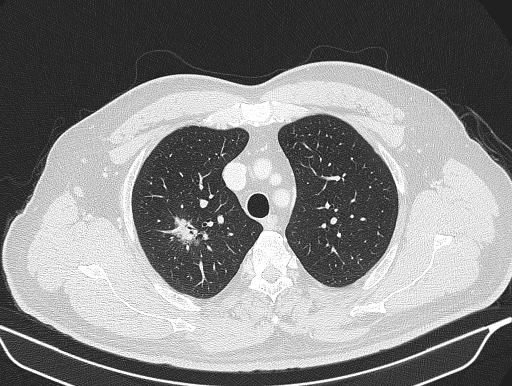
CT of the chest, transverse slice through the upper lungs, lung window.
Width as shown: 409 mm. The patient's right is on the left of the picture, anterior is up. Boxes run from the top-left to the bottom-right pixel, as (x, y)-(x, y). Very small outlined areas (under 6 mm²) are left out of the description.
This slice shows a mass in the upper right lung, surrounded by aerated lung, about 30 by 19 mm. Its bounding box is (172, 216)-(199, 245). Primary lung cancer should be considered.